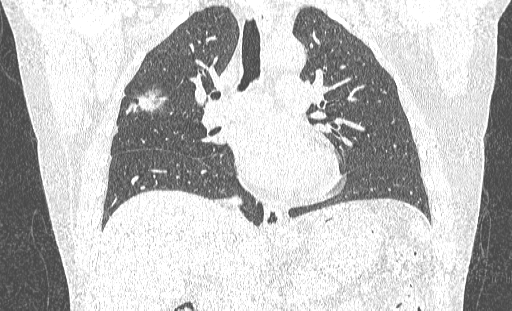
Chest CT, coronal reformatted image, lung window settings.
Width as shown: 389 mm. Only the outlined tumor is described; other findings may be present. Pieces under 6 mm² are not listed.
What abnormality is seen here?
This plane shows a nodule within the mid right lung, with aerated lung around it, about 29 x 22 mm. Suspicious for primary lung cancer.